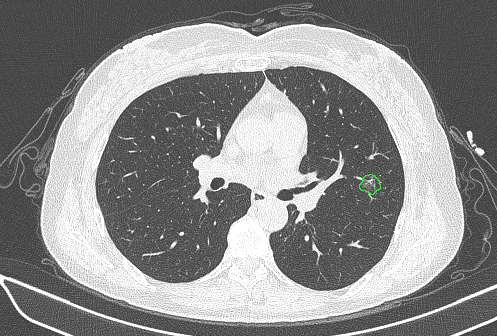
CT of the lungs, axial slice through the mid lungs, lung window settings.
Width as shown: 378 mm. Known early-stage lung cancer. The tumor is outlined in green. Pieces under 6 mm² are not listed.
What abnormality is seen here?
There is a pure ground-glass nodule in the mid left lung, surrounded by aerated lung, measuring about 1.5 x 1.4 cm on this slice. This is the known early-stage lung cancer.